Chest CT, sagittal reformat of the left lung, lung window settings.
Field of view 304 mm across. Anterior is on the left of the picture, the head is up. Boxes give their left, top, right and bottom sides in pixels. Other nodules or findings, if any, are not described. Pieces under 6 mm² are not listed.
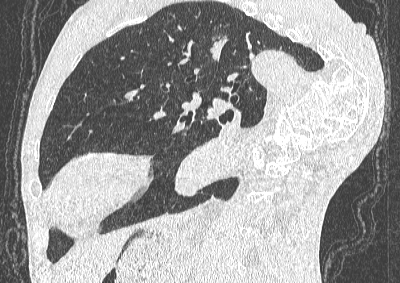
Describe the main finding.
This plane shows a nodule in the upper left lung, surrounded by aerated lung, about 21 by 13 mm. Concerning for primary lung cancer.
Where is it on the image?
Its bounding box is left=210, top=36, right=226, bottom=60.